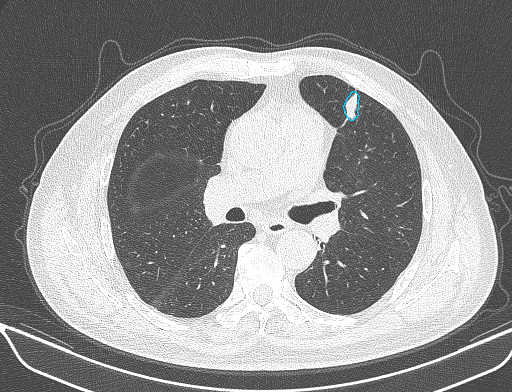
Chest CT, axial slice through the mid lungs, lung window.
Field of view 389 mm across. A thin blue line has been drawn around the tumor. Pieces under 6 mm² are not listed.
A solid nodule is seen in the mid left lung, surrounded by aerated lung, toward the front; it measures about 21 by 11 mm here. Primary lung cancer should be considered.